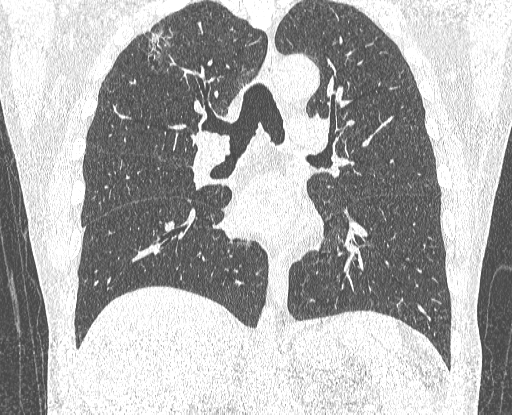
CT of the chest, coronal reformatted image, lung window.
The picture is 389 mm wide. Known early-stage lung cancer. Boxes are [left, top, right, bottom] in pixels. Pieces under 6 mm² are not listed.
On this image: There is a nodule in the upper right lung, surrounded by aerated lung, measuring about 2.3 x 1.7 cm on this plane. Location on the image: [149, 30, 168, 58].
Conclusion: This is the known early-stage lung cancer.